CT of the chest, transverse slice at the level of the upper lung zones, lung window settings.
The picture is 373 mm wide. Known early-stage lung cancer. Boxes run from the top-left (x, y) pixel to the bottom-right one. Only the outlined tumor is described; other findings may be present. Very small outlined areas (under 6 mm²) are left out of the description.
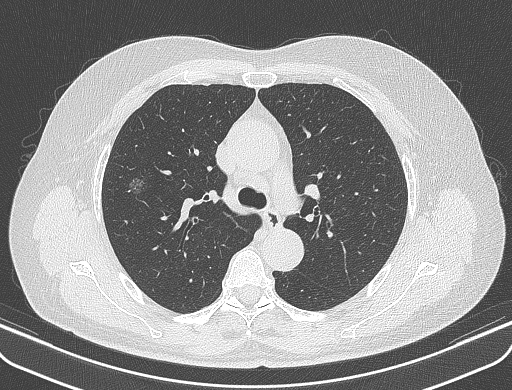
Findings: This slice shows a ground-glass nodule within the upper right lung, with aerated lung around it, about 13 x 11 mm. Location on the image: (129, 177) to (144, 194).
IMPRESSION: In keeping with the known early-stage lung cancer.